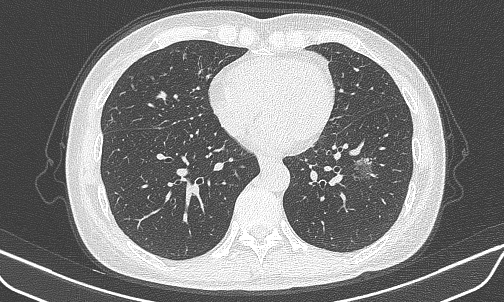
Chest CT, axial image, lung window (level -600, width 1500 HU).
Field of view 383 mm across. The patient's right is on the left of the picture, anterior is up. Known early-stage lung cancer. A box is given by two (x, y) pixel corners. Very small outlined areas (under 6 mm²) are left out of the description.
Nodule in the lower left lung, surrounded by aerated lung, about 2.2 x 1.8 cm in this plane. It lies within (354, 158)-(374, 183). This is the known early-stage lung cancer.